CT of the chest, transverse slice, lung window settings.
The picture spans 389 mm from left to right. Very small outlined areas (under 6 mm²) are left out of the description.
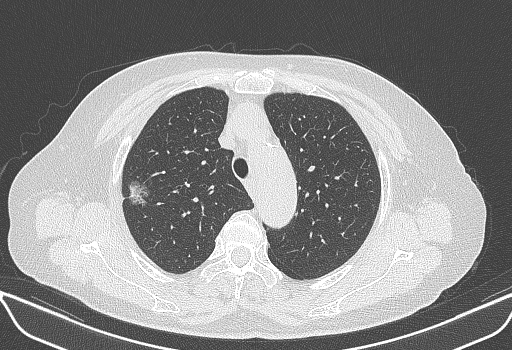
FINDINGS: This slice shows a nodule within the right lung, with aerated lung around it, about 1.9 x 1.6 cm.
Conclusion: Primary lung cancer should be considered.